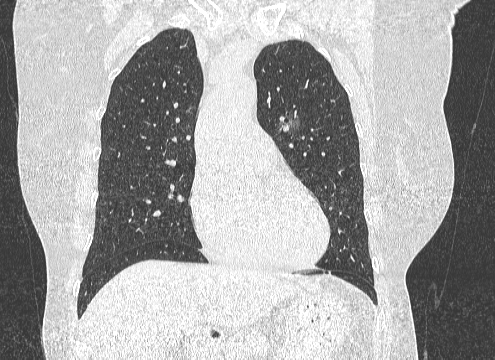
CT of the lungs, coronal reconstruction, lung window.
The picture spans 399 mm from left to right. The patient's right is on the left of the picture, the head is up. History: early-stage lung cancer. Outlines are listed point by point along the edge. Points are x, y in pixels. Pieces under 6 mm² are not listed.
FINDINGS: A ground-glass nodule is seen in the mid left lung, surrounded by aerated lung; it measures about 20 by 18 mm here. Its outline runs through 289,113 298,114 300,120 298,129 295,130 294,133 292,134 289,133 288,127 280,127 278,125 278,123 280,121 285,120 285,114.
Impression: This is the known early-stage lung cancer.